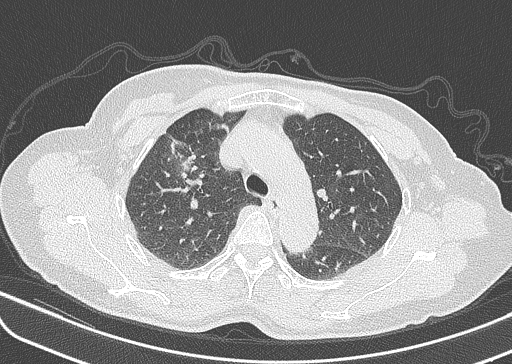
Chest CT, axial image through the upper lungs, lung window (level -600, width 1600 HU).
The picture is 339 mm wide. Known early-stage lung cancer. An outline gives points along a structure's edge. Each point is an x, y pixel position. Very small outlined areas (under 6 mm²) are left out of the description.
Description: Lesion in the upper right lung, surrounded by aerated lung, about 12 by 7 mm in this plane. This slice lies near the upper end of the tumor. Its outline runs through (187, 158) (190, 158) (192, 160) (192, 164) (189, 167) (190, 171) (187, 174) (184, 174) (181, 171) (181, 168) (184, 165) (183, 161).